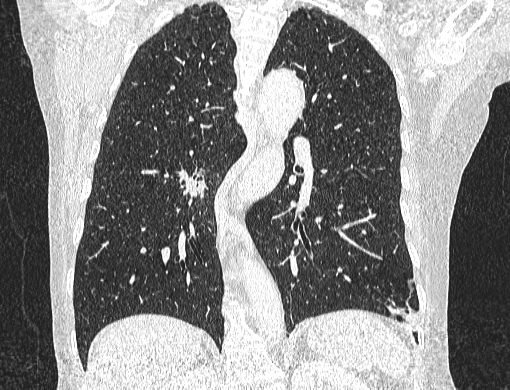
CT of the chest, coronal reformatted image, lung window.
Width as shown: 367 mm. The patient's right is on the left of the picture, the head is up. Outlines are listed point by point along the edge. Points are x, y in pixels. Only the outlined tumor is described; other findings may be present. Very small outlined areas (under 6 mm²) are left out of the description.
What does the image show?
Solid nodule within the mid right lung, with aerated lung around it, about 26 by 19 mm in this plane. Suspicious for primary lung cancer.
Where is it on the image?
Its edge follows (200, 166) (203, 166) (204, 172) (209, 174) (209, 177) (204, 180) (206, 188) (202, 197) (193, 198) (190, 194) (183, 195) (183, 189) (181, 187) (183, 179) (196, 177) (197, 170) (199, 169).